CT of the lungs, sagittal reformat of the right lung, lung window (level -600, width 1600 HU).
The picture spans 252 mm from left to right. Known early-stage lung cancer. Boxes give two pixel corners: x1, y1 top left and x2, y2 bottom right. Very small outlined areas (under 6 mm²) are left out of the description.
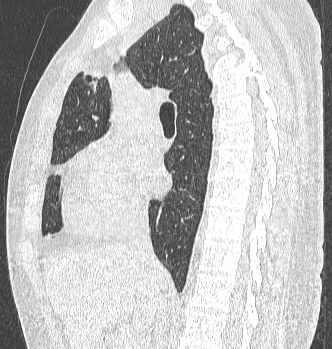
Findings: The outlined tumor is cut in two separate parts on this plane. The tumor lies in the right lung, toward the front. Part 1 measures about 18 by 14 mm. Part 2 measures about 6 x 3 mm. Only the margin of the tumor lies in this plane. Part 1. Its bounding box is x1=86 y1=67 x2=107 y2=83. Part 2. Its bounding box is x1=110 y1=49 x2=113 y2=56.